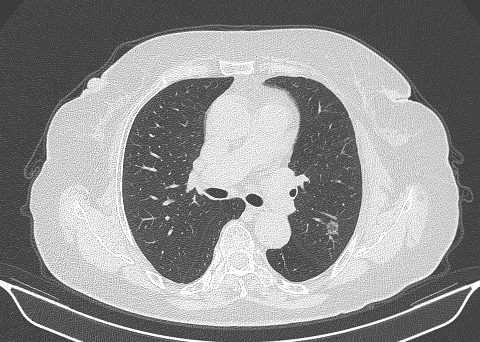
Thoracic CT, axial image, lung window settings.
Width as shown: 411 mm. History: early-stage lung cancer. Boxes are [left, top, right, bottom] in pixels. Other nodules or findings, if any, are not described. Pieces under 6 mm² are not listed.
FINDINGS: A nodule is seen within the left lung, with aerated lung around it, posteriorly; it measures about 1.4 x 1.2 cm here. It lies within [328, 221, 339, 235].
Impression: This is the known early-stage lung cancer.